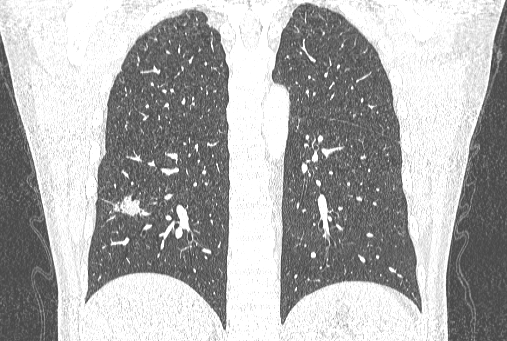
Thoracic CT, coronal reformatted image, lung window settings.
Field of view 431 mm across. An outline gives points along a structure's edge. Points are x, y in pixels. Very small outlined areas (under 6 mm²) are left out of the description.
- Findings: There is a solid nodule within the lower right lung, with aerated lung around it, measuring about 25 by 21 mm on this plane.
- Position: Its edge follows 129,195 134,199 140,201 139,211 136,216 129,217 127,216 125,212 123,213 114,212 113,208 116,201 119,200 121,197 128,197.
- Impression: Suspicious for primary lung cancer.